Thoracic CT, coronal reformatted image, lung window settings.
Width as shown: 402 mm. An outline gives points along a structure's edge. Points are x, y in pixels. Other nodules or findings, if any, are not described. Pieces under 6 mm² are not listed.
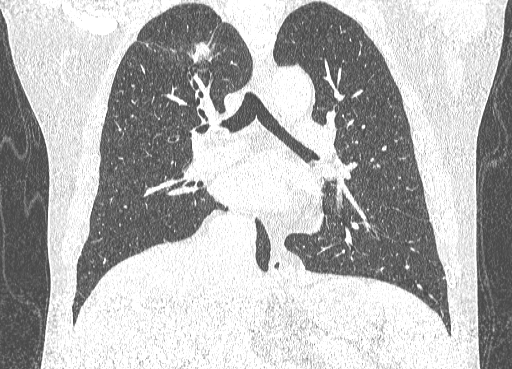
Findings: There is a lesion in the upper right lung, surrounded by aerated lung, measuring about 22 by 21 mm on this plane. Its edge follows 198,42 209,42 210,43 211,56 209,63 193,63 193,60 189,54 189,47 196,45.
Conclusion: Suspicious for primary lung cancer.